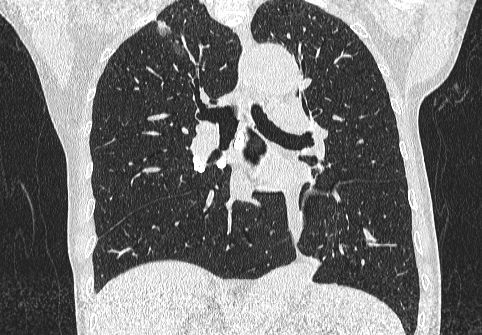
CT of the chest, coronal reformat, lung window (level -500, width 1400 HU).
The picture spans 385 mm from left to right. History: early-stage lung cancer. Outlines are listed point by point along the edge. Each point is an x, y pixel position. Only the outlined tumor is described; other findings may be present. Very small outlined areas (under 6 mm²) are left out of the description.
{"findings": "The outlined tumor is cut in two separate parts on this plane. The tumor lies within the upper right lung, with aerated lung around it. Part 1 measures about 22 x 12 mm. Part 2 measures about 1.5 x 1.1 cm.", "position": "Part 1. Its outline runs through (176, 34) (179, 34) (181, 36) (181, 40) (184, 41) (185, 45) (187, 46) (187, 55) (183, 59) (178, 57) (174, 53) (172, 46) (174, 42) (174, 36). Part 2. Its outline runs through (160, 21) (162, 21) (164, 24) (164, 28) (169, 29) (170, 31) (170, 34) (167, 37) (161, 37) (157, 32) (158, 24).", "impression": "This is the known early-stage lung cancer."}